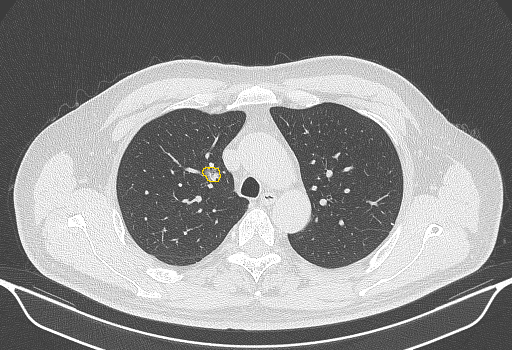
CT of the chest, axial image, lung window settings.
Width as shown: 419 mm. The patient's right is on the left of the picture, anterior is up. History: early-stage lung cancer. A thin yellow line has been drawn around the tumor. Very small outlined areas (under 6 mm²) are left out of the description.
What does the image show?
This slice shows a nodule in the right lung, surrounded by aerated lung, about 15 x 12 mm. In keeping with the known early-stage lung cancer.